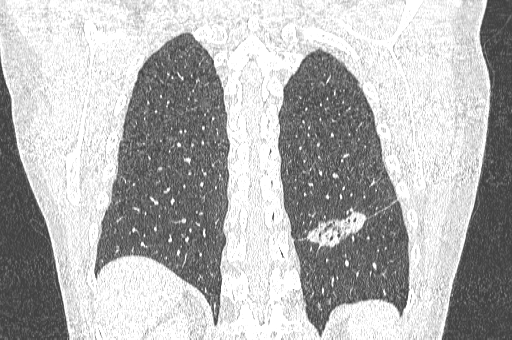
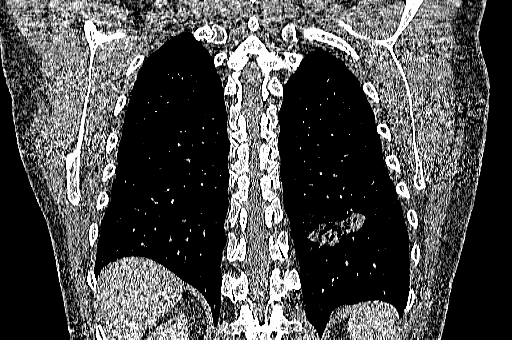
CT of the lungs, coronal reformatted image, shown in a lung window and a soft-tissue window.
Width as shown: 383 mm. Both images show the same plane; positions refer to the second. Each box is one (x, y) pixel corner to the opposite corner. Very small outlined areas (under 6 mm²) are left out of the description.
A mass is seen in the lower left lung, surrounded by aerated lung; it measures about 4.6 x 2.2 cm here. Location on the image: (308, 210) to (364, 246). Concerning for primary lung cancer.